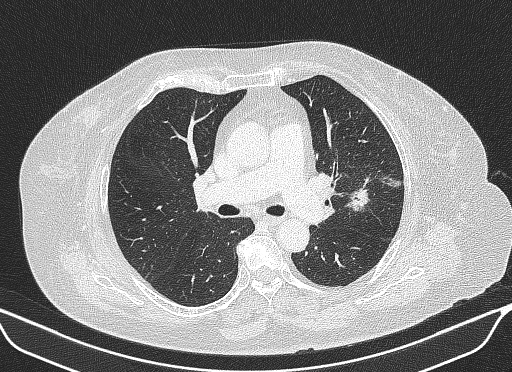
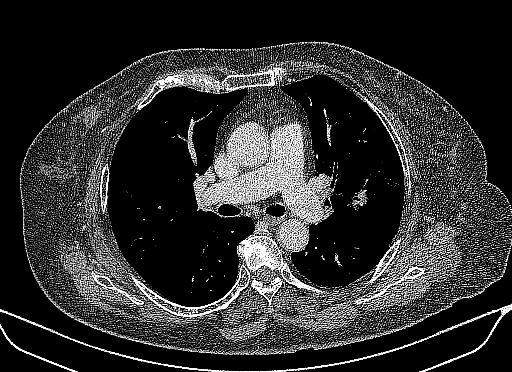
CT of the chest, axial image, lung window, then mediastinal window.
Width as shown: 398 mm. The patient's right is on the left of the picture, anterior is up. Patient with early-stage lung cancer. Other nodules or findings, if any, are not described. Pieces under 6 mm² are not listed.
A solid nodule is seen in the left lung, surrounded by aerated lung; it measures about 21 x 16 mm here. In keeping with the known early-stage lung cancer.